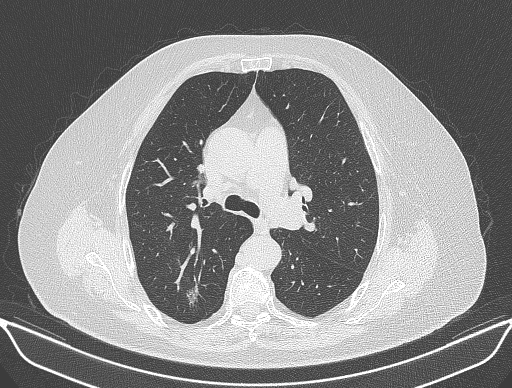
CT of the chest, axial slice, lung window (level -600, width 1600 HU).
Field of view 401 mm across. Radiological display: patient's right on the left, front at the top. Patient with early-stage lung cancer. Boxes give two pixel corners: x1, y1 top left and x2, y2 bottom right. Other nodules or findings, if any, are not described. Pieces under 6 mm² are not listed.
A nodule is seen within the mid right lung, with aerated lung around it, toward the back; it measures about 17 by 12 mm here. Its bounding box is x1=186 y1=284 x2=200 y2=304. In keeping with the known early-stage lung cancer.